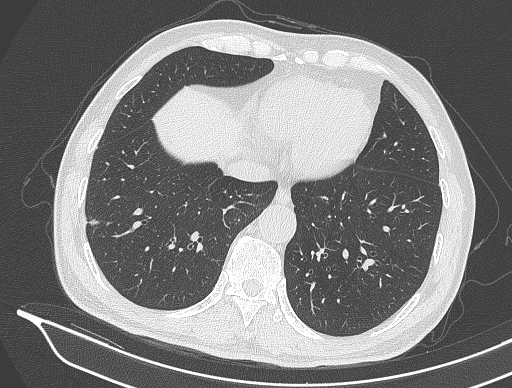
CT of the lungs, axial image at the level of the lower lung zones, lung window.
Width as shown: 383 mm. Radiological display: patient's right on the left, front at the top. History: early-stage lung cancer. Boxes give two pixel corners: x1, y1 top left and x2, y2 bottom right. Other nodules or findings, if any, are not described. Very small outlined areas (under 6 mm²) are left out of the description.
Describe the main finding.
Nodule within the lower right lung, with aerated lung around it, about 9 by 8 mm in this plane. This is the known early-stage lung cancer.
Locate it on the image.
Its bounding box is x1=89 y1=219 x2=100 y2=228.